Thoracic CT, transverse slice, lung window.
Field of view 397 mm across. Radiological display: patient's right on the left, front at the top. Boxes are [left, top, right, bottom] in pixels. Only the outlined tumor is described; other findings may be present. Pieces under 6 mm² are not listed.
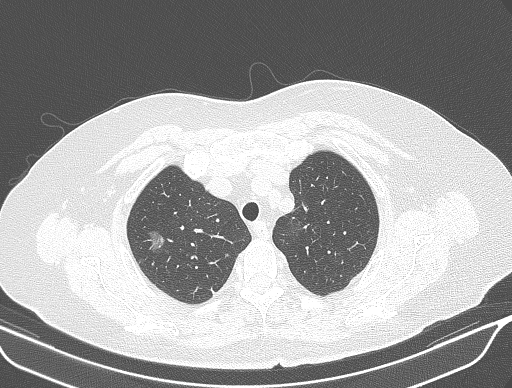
Findings: Pure ground-glass nodule in the upper right lung, surrounded by aerated lung, about 15 x 14 mm in this plane. It lies within [148, 232, 164, 250].
Conclusion: Concerning for primary lung cancer.